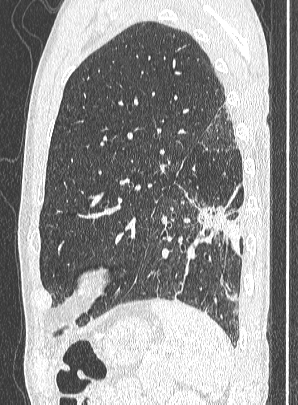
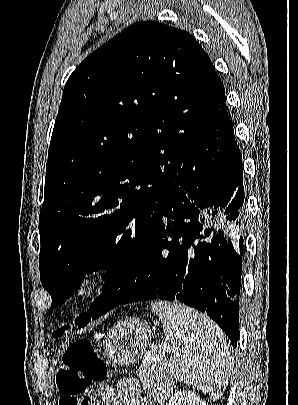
Chest CT, sagittal reformatted image through the left lung, shown in a lung window and a soft-tissue window.
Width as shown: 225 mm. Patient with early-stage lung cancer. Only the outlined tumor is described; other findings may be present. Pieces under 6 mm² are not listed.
Description: Lesion within the left lung, toward the back, about 29 by 23 mm in this plane. It has a median density of about 20 HU.
Impression: This is the known early-stage lung cancer.